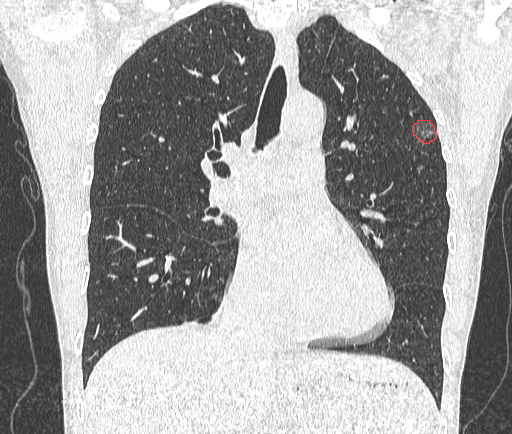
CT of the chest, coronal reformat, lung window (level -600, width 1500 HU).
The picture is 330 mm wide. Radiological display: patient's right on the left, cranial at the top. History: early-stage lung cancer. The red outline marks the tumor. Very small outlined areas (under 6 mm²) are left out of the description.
Nodule in the left lung, about 1.6 x 1.4 cm in this plane. In keeping with the known early-stage lung cancer.